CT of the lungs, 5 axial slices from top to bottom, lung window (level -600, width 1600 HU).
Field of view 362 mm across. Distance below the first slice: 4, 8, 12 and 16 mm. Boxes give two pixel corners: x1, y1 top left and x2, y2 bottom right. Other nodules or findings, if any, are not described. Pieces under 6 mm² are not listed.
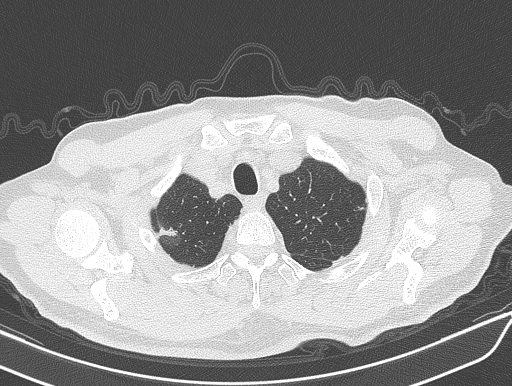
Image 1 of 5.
There is a nodule within the upper right lung, measuring about 23 x 14 mm on this slice. Position: x1=156 y1=221 x2=180 y2=246.
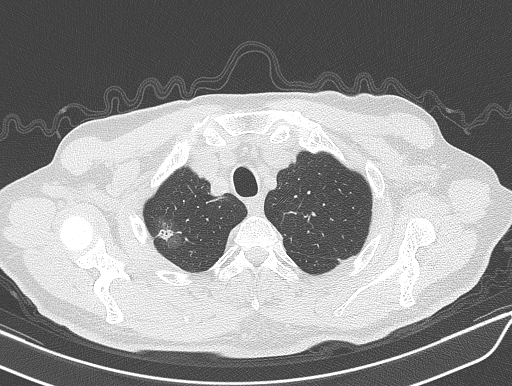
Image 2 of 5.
At this level it is about 28 x 19 mm. Its bounding box is x1=151 y1=217 x2=184 y2=250.
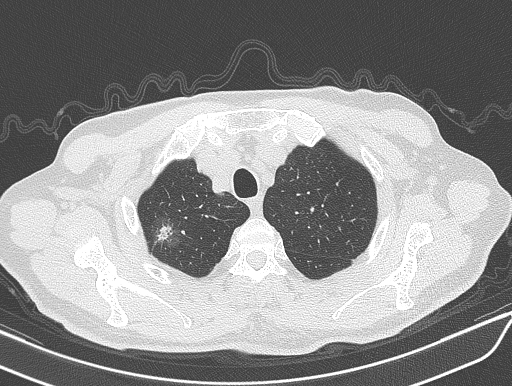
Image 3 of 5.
There is a nodule in the upper right lung, surrounded by aerated lung, measuring about 2.3 x 2.3 cm on this slice. Position: x1=151 y1=218 x2=180 y2=247.
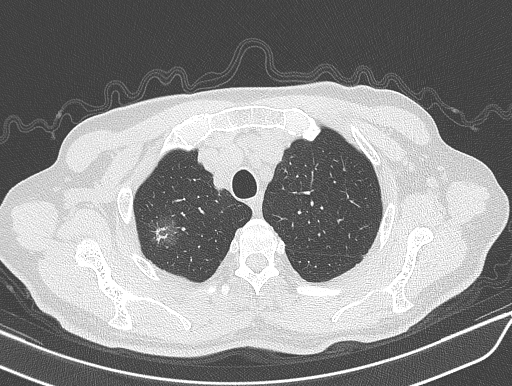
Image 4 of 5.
The nodule measures about 2.4 x 2.3 cm here. It lies within x1=151 y1=218 x2=179 y2=247.
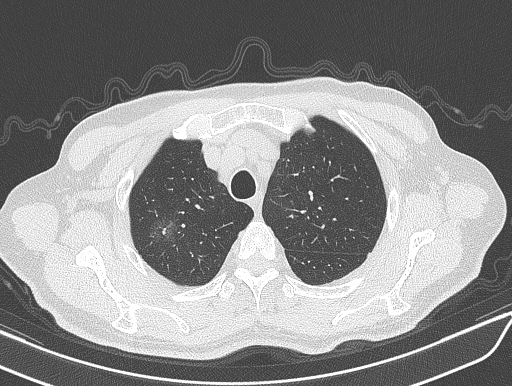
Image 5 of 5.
At this level it is about 2.4 x 2.2 cm. Position: x1=148 y1=221 x2=178 y2=246.
Impression: The nodule measures 28 x 19 mm at its widest and spans 27 mm craniocaudally. Primary lung cancer should be considered.